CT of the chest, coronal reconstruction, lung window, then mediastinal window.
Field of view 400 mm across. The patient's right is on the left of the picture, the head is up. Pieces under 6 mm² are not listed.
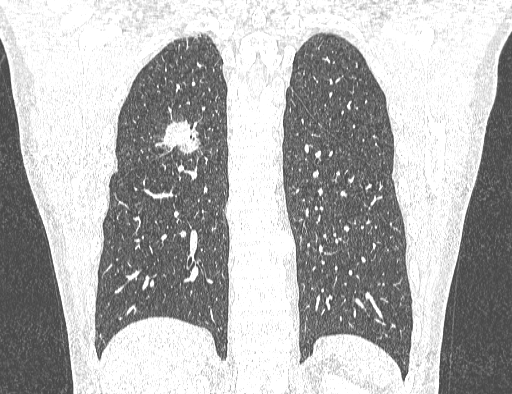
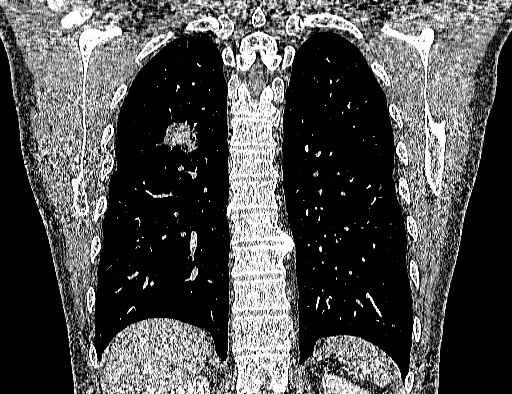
There is a solid mass in the mid right lung, surrounded by aerated lung, measuring about 3.2 x 3.0 cm on this plane. It has a median CT number of about 20 HU. Primary lung cancer should be considered.